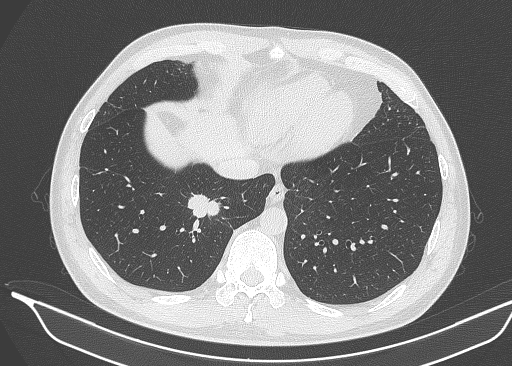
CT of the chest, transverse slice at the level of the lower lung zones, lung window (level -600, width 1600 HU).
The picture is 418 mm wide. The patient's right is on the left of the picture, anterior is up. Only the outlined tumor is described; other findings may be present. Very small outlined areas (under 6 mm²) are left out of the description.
On this image: Solid lesion in the lower right lung, about 2.8 x 2.3 cm in this plane.
Summary: Concerning for primary lung cancer.